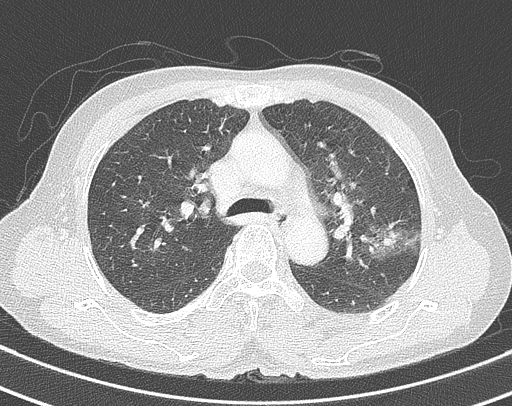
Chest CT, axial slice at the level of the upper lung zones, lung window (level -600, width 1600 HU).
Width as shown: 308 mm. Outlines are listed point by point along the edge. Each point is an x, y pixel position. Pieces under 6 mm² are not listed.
- Findings: This slice shows a lesion within the upper left lung, with aerated lung around it, about 2.8 x 2.6 cm.
- Position: Its outline runs through 370,222 372,222 375,227 384,224 389,227 400,226 405,228 409,237 408,245 393,256 385,256 382,258 371,257 368,251 370,246 365,241 367,238 366,236 369,234 368,224.
- Impression: Suspicious for primary lung cancer.